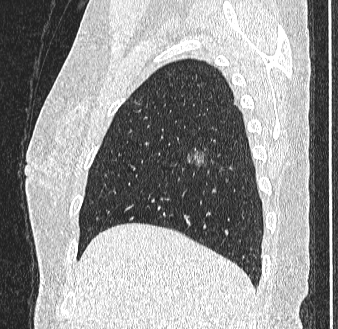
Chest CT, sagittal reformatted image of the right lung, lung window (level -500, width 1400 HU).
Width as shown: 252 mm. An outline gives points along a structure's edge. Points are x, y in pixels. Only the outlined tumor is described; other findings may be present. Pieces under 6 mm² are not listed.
Nodule in the mid right lung, surrounded by aerated lung, about 19 by 16 mm in this plane. Its edge follows (200, 149) (203, 149) (204, 152) (206, 153) (207, 161) (206, 167) (195, 167) (192, 163) (188, 163) (187, 152) (189, 151) (192, 153) (194, 151) (199, 151). Primary lung cancer should be considered.